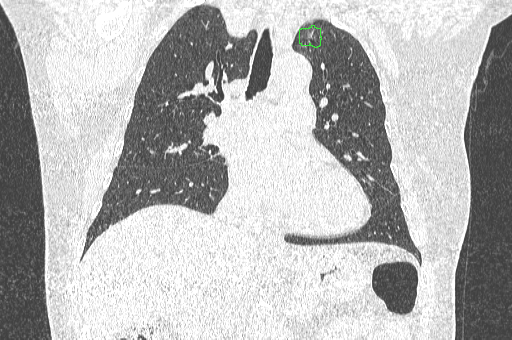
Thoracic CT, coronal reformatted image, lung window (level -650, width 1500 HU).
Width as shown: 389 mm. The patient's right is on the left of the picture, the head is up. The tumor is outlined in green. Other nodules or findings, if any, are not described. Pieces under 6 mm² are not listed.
- Findings: This plane shows a ground-glass nodule within the upper left lung, with aerated lung around it, about 19 by 18 mm.
- Impression: Suspicious for primary lung cancer.